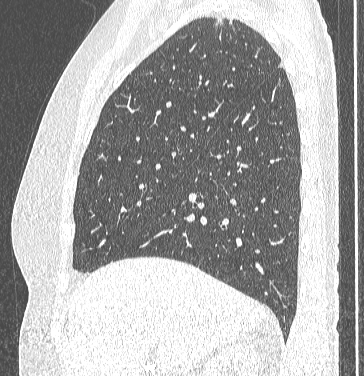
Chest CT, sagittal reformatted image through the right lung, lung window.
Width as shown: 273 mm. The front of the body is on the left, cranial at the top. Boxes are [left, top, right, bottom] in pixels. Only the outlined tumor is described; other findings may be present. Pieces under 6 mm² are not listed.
- Findings: The outlined tumor is cut in two separate parts on this plane. The tumor lies within the upper right lung. Part 1 measures about 10 x 7 mm. Part 2 measures about 7 by 5 mm. This plane passes near the tumor's edge.
- Position: Part 1. Its bounding box is [215, 16, 223, 27]. Part 2. It lies within [225, 17, 231, 24].